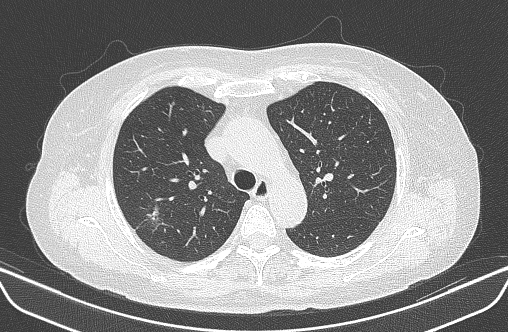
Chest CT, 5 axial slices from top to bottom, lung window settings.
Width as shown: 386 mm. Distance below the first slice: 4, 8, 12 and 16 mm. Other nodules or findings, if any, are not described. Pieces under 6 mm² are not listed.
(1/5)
This slice shows a nodule in the upper right lung, surrounded by aerated lung, toward the back, about 16 by 15 mm.
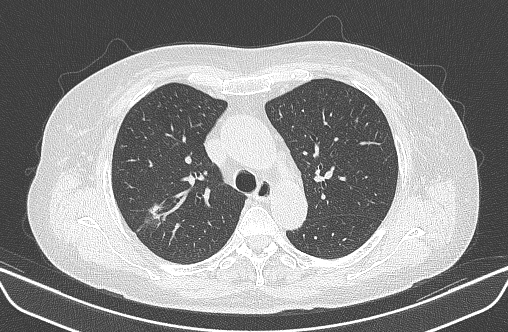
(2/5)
At this level it is about 20 x 18 mm.
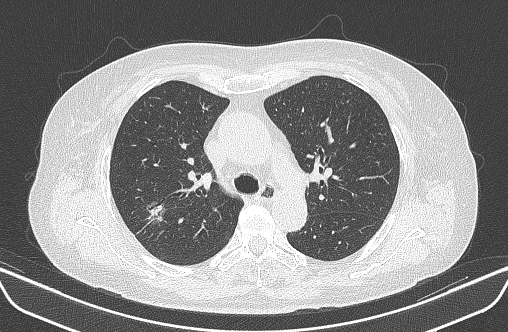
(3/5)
At this level it is about 19 by 16 mm.
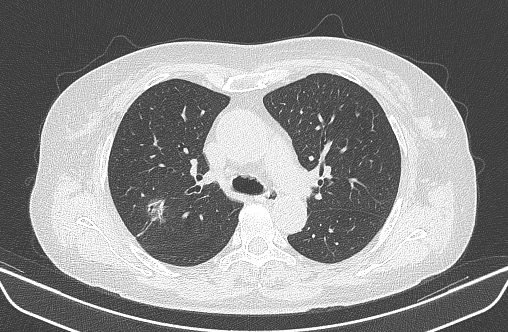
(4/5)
Nodule in the right lung, surrounded by aerated lung, posteriorly, about 21 by 17 mm in this plane.
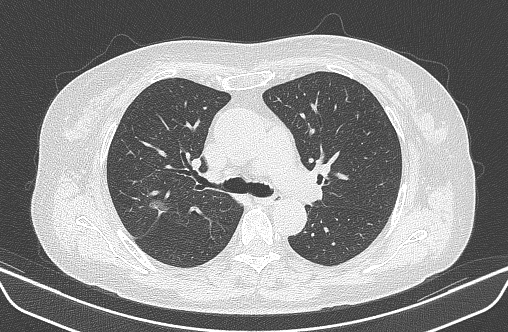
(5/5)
The nodule measures about 1.6 x 1.2 cm here.
Conclusion: The nodule measures 2.0 x 1.8 cm at its widest and spans 23 mm craniocaudally. Concerning for primary lung cancer.